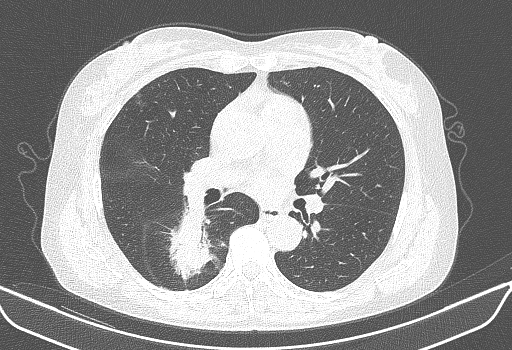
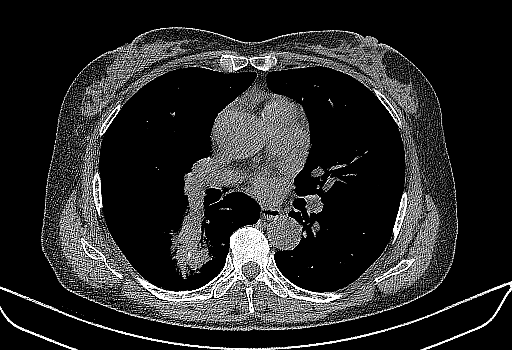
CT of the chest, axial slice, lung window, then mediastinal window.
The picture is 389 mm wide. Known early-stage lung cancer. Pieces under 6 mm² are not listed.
On this image: A solid mass is seen in the mid right lung, toward the back; it measures about 48 by 39 mm here.
Impression: In keeping with the known early-stage lung cancer.